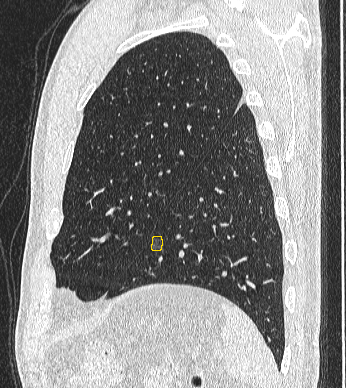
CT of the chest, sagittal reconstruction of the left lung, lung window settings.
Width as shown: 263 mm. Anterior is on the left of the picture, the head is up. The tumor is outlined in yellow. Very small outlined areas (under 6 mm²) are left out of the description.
This plane shows a nodule in the lower left lung, surrounded by aerated lung, about 11 by 9 mm. Suspicious for primary lung cancer.